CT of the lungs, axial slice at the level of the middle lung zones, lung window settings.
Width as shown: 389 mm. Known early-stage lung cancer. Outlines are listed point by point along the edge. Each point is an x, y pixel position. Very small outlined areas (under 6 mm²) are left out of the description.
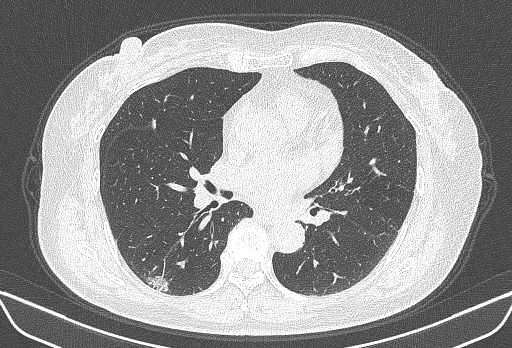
On this image: There is a nodule within the mid right lung, toward the back, measuring about 18 by 12 mm on this slice. Its outline runs through 152,274 163,275 167,278 169,285 165,290 154,288 150,285 147,277.
Impression: This is the known early-stage lung cancer.